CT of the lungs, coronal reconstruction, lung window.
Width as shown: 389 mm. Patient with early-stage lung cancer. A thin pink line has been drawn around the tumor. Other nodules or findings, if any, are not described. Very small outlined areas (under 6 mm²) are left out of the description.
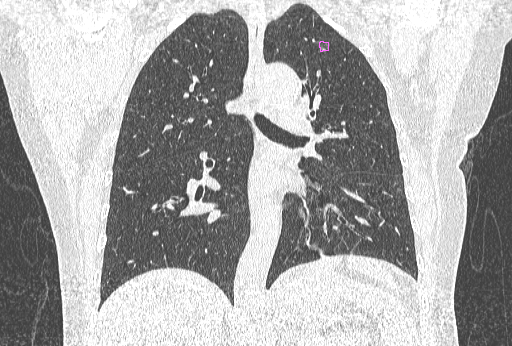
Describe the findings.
Nodule within the upper left lung, with aerated lung around it, about 8 x 8 mm in this plane. This plane passes near the tumor's edge.